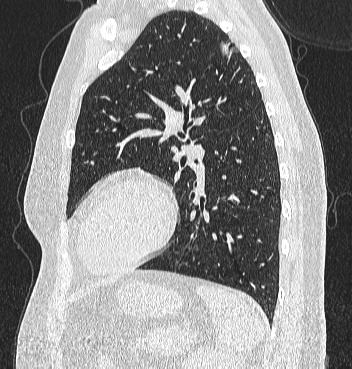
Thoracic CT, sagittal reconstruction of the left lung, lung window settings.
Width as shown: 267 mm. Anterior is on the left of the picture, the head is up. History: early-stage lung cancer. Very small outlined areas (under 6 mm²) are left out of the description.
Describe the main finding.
A nodule is seen in the upper left lung, posteriorly; it measures about 1.7 x 1.2 cm here. This is the known early-stage lung cancer.